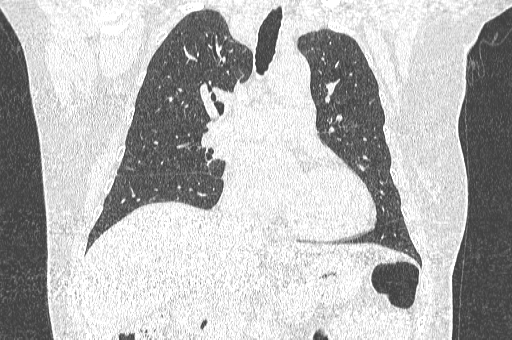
CT of the chest, coronal reformatted image, lung window settings.
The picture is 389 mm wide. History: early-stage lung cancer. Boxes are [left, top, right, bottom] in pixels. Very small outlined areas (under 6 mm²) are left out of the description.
{"findings": "This plane shows a nodule in the upper left lung, about 8 x 6 mm. Only the margin of the tumor lies in this plane.", "position": "[310, 34, 318, 42]."}